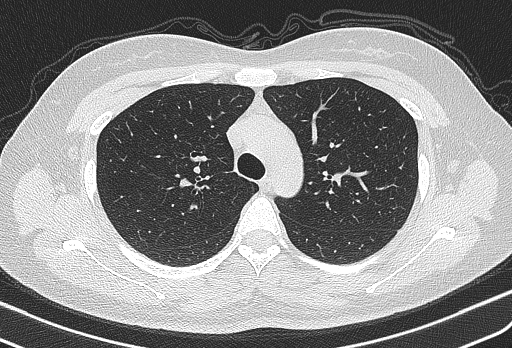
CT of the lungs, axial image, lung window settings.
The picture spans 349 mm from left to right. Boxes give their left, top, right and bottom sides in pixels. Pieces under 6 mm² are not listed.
There is a nodule in the upper right lung, surrounded by aerated lung, measuring about 7 by 5 mm on this slice. The tumor is larger on the slices above. Location on the image: left=142, top=166, right=148, bottom=173.